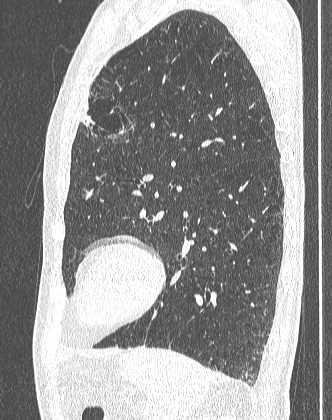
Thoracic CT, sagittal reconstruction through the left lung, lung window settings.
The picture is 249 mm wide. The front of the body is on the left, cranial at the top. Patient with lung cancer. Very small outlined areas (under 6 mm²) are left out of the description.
On this image: A mass is seen within the left lung, anteriorly; it measures about 4.9 x 4.0 cm here.
Conclusion: In keeping with the known lung cancer.